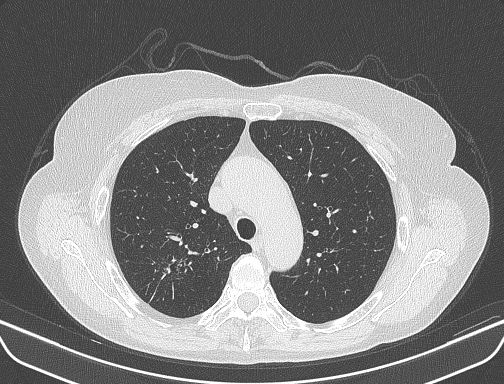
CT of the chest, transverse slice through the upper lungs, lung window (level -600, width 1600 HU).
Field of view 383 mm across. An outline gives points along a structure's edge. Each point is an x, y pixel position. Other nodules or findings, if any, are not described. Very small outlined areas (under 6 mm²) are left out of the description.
- Findings: There is a nodule within the upper right lung, with aerated lung around it, posteriorly, measuring about 13 by 11 mm on this slice. The tumor is larger on the slices above.
- Position: Its outline runs through 168,261 176,261 179,265 179,268 178,269 174,268 172,273 166,273 163,267 163,264.